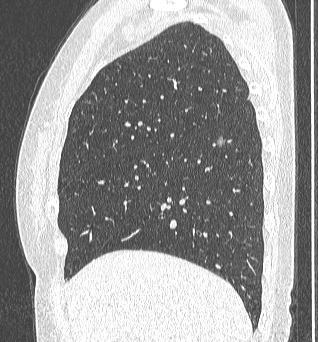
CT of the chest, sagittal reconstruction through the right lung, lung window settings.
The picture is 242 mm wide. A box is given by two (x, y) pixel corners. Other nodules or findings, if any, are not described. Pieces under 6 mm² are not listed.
Nodule within the mid right lung, with aerated lung around it, posteriorly, about 9 x 8 mm in this plane. It lies within (216, 137)-(225, 146). Concerning for primary lung cancer.